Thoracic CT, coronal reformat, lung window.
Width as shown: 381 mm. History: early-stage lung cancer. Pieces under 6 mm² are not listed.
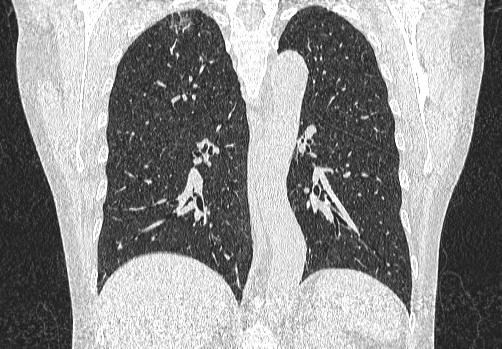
There is a nodule within the upper right lung, measuring about 1.9 x 1.8 cm on this plane. In keeping with the known early-stage lung cancer.